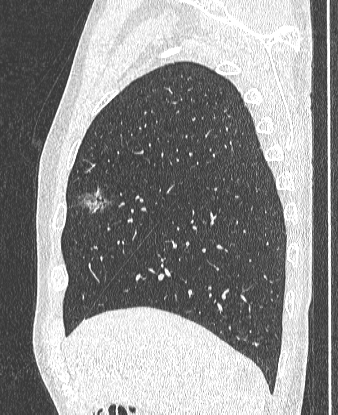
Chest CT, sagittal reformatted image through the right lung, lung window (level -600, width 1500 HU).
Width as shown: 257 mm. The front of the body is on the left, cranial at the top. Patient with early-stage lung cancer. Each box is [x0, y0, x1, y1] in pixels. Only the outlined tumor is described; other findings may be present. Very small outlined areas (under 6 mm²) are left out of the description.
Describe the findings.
This plane shows a nodule within the mid right lung, with aerated lung around it, anteriorly, about 24 x 23 mm. This is the known early-stage lung cancer.
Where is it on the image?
Position: [80, 190, 109, 215].